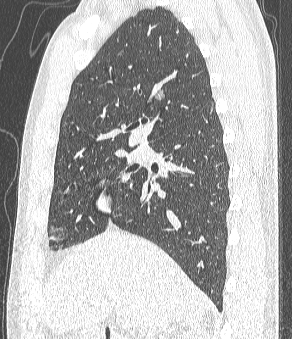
CT of the lungs, sagittal reconstruction through the right lung, lung window.
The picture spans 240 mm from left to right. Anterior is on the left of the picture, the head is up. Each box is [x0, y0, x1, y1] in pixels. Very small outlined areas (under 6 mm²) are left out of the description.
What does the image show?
This plane shows a nodule in the right lung, about 12 by 10 mm. Suspicious for primary lung cancer.
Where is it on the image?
Location on the image: [154, 88, 165, 101].